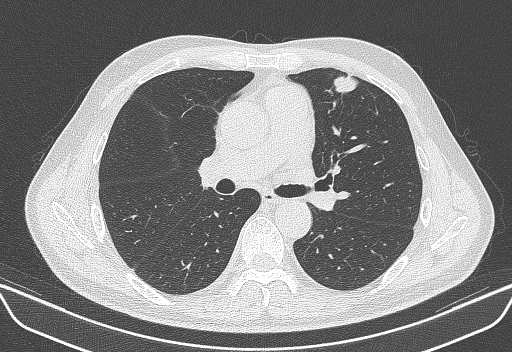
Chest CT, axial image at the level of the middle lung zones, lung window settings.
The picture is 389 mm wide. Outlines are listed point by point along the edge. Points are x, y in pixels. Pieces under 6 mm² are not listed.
There is a solid nodule within the mid left lung, toward the front, measuring about 1.8 x 1.6 cm on this slice. Its edge follows 340,76 354,77 356,79 355,88 346,94 337,92 334,86 335,82 334,80. Concerning for primary lung cancer.